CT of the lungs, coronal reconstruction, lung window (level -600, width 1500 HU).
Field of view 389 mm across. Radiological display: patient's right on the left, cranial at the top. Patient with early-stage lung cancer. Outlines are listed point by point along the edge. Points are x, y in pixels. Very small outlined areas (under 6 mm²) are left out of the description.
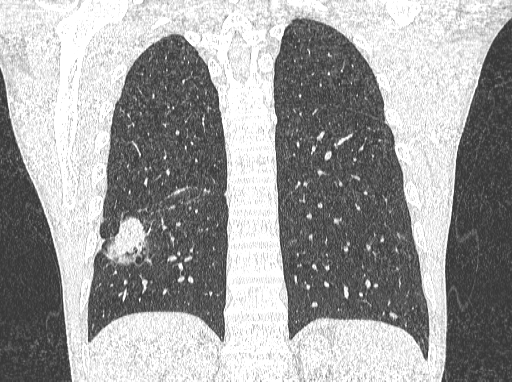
- Findings: There is a solid mass in the lower right lung, surrounded by aerated lung, measuring about 4.0 x 3.4 cm on this plane.
- Position: 131,215 140,217 140,227 148,230 147,245 150,247 151,252 146,253 143,257 136,258 134,261 131,257 123,265 119,260 111,260 107,245 113,239 116,225 121,221 121,218.
- Impression: This is the known early-stage lung cancer.